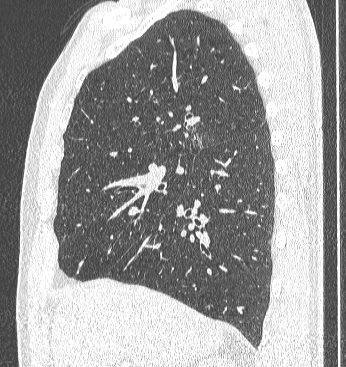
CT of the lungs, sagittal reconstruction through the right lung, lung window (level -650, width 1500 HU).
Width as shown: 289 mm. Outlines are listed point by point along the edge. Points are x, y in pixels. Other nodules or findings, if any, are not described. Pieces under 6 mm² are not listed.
A nodule is seen within the mid right lung, with aerated lung around it; it measures about 10 by 6 mm here. Only the margin of the tumor lies in this plane. Its edge follows (196, 126) (198, 128) (199, 135) (197, 137) (194, 137) (193, 136) (194, 129).